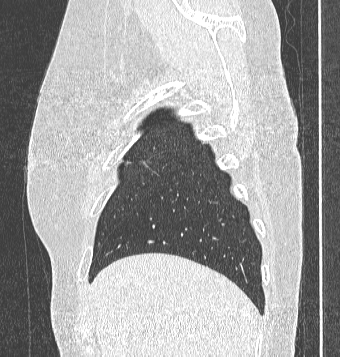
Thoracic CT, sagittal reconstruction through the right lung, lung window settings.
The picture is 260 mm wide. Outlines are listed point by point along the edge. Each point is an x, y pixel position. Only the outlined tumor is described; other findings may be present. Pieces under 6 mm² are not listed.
Findings: A nodule is seen in the mid right lung, surrounded by aerated lung; it measures about 10 by 9 mm here. Only the margin of the tumor lies in this plane. Its edge follows (145, 158) (150, 159) (152, 161) (150, 169) (148, 170) (144, 169) (144, 167) (142, 166) (142, 162).